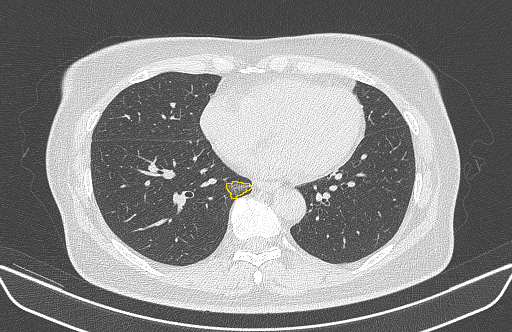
Thoracic CT, axial slice, lung window (level -600, width 1600 HU).
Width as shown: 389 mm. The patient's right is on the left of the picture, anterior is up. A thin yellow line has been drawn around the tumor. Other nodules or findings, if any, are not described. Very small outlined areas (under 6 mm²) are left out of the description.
A nodule is seen within the right lung; it measures about 18 by 12 mm here. Concerning for primary lung cancer.